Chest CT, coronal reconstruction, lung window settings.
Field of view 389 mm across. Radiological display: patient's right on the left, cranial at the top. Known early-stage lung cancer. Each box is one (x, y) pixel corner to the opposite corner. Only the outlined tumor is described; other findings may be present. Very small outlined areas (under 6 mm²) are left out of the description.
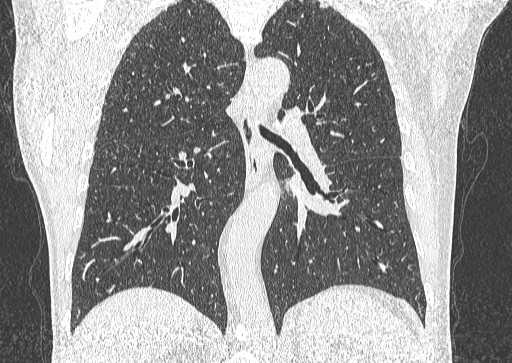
Description: Nodule within the upper left lung, with aerated lung around it, about 7 by 5 mm in this plane. Only the margin of the tumor lies in this plane. Its bounding box is (300, 11) to (305, 19).